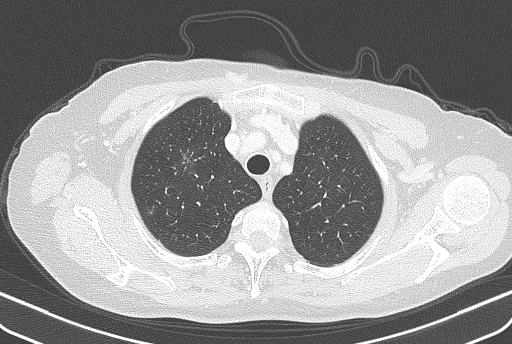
CT of the chest, axial image through the upper lungs, lung window settings.
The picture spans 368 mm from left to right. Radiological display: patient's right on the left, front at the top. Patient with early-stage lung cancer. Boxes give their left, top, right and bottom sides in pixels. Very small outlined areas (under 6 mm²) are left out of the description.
{"findings": "A nodule is seen in the upper right lung, surrounded by aerated lung; it measures about 14 x 11 mm here.", "position": "Its bounding box is left=179, top=151, right=195, bottom=165.", "impression": "In keeping with the known early-stage lung cancer."}